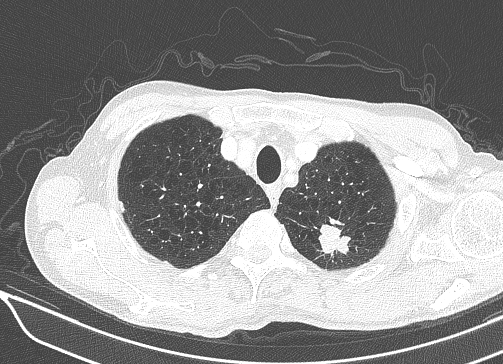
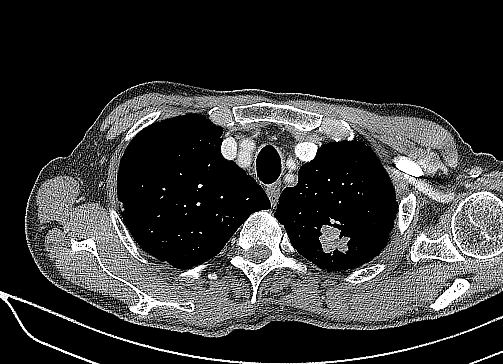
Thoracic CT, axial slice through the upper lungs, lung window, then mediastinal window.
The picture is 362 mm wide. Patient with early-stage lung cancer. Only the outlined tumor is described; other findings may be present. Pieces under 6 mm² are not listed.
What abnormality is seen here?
This slice shows a solid nodule in the upper left lung, surrounded by aerated lung, posteriorly, about 27 by 20 mm. In keeping with the known early-stage lung cancer.
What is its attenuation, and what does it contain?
It has a median density of about 55 HU.